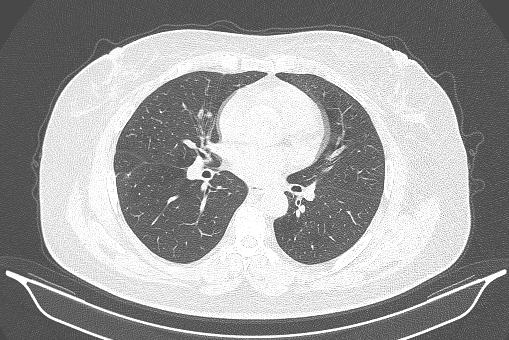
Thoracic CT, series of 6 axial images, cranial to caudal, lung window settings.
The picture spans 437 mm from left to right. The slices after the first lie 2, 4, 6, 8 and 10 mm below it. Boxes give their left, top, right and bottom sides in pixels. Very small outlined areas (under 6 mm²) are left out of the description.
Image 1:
Nodule in the mid right lung, surrounded by aerated lung, about 6 by 5 mm in this plane. This slice lies near the upper end of the tumor. Its bounding box is left=125, top=172, right=131, bottom=177.
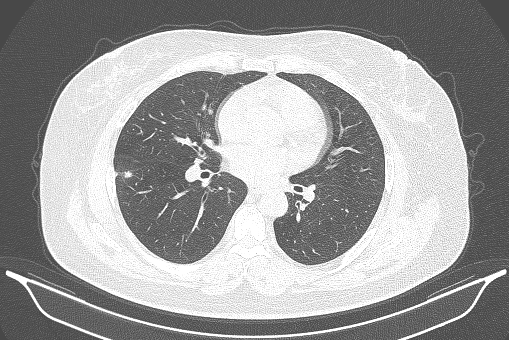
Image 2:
It measures about 9 x 8 mm on this slice. Position: left=122, top=171, right=131, bottom=179.
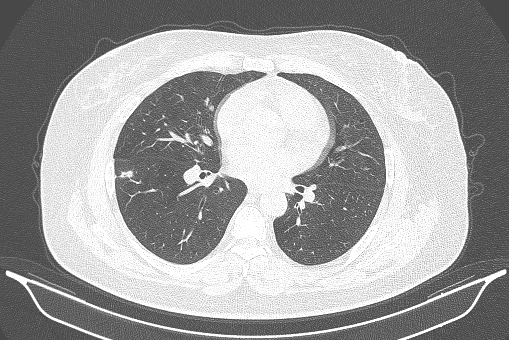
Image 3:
At this level it is about 13 by 9 mm. Position: left=119, top=171, right=133, bottom=180.
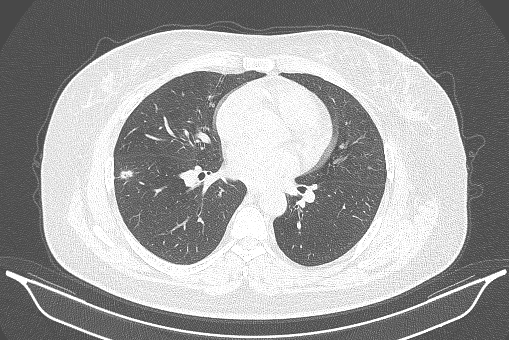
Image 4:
The nodule measures about 12 by 12 mm here. It lies within left=120, top=170, right=133, bottom=182.
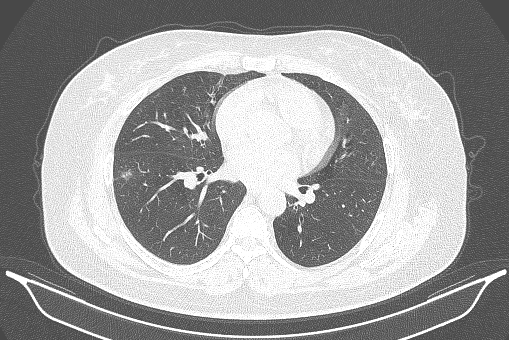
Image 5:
The nodule measures about 9 x 9 mm here. Its bounding box is left=122, top=172, right=131, bottom=180.
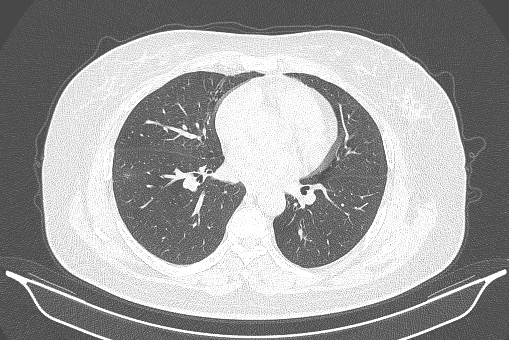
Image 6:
At this level it is about 7 by 5 mm. The tumor is larger on the slices above. Location on the image: left=123, top=172, right=130, bottom=177.
IMPRESSION: Nodule measuring 12 x 12 mm on its widest slice and 13 mm from top to bottom, volume about 0.59 mL. Primary lung cancer should be considered.